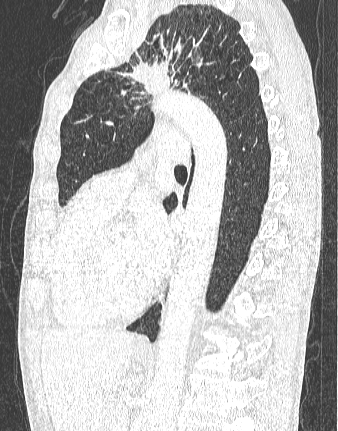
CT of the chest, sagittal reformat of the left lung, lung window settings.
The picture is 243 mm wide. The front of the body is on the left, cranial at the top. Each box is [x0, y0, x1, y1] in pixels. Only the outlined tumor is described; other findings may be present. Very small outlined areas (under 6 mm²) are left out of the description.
There is a mass in the upper left lung, measuring about 4.2 x 3.4 cm on this plane. It lies within [130, 53, 183, 94]. Concerning for primary lung cancer.